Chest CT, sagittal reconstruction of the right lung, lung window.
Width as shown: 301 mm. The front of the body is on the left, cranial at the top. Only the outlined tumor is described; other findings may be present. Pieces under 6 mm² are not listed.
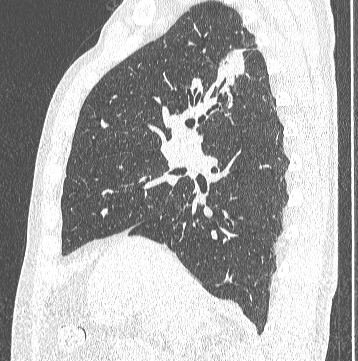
On this image: This plane shows a mass in the upper right lung, surrounded by aerated lung, posteriorly, about 4.9 x 2.3 cm.
Conclusion: Primary lung cancer should be considered.